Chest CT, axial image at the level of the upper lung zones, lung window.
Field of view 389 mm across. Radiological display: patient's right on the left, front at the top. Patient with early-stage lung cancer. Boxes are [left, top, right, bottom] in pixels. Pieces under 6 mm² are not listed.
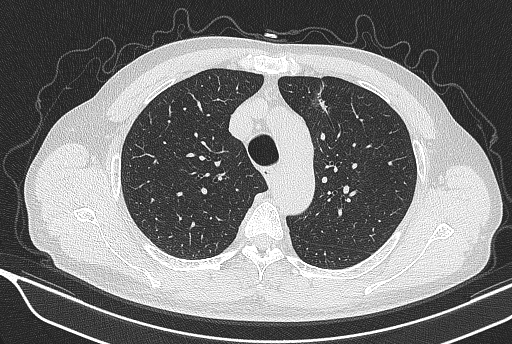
{"findings": "Nodule within the upper left lung, with aerated lung around it, toward the front, about 2.3 x 1.4 cm in this plane.", "position": "[313, 85, 332, 114].", "impression": "In keeping with the known early-stage lung cancer."}